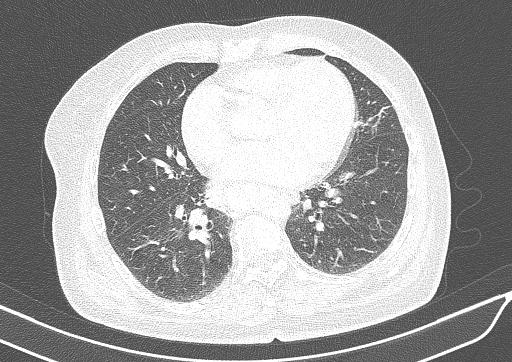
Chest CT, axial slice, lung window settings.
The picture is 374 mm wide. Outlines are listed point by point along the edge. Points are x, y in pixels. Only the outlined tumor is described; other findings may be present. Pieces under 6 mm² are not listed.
- Findings: Nodule within the lower right lung, with aerated lung around it, toward the back, about 9 by 8 mm in this plane. The tumor is larger on the slices above.
- Position: 173,257 176,257 178,259 176,263 178,265 171,267 169,265 169,262.